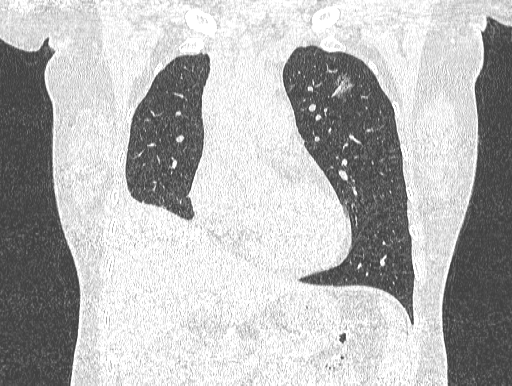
Chest CT, coronal reformatted image, lung window.
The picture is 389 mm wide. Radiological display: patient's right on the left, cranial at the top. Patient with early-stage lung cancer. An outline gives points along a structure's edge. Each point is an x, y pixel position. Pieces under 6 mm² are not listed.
Nodule in the upper left lung, surrounded by aerated lung, about 2.2 x 1.7 cm in this plane. Its outline runs through 340,72 348,76 349,81 353,82 354,86 351,88 350,94 347,94 344,99 337,100 334,98 333,83 334,80 338,77. This is the known early-stage lung cancer.